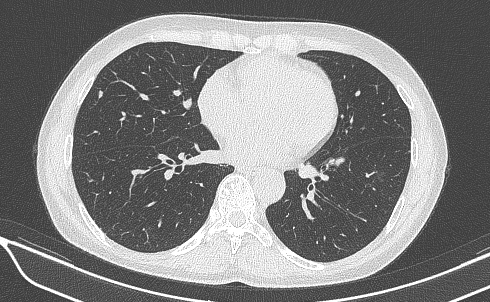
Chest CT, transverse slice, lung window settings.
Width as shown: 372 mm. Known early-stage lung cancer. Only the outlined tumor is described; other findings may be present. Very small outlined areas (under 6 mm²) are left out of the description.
{"findings": "A nodule is seen in the left lung, surrounded by aerated lung; it measures about 1.6 x 1.0 cm here.", "impression": "In keeping with the known early-stage lung cancer."}